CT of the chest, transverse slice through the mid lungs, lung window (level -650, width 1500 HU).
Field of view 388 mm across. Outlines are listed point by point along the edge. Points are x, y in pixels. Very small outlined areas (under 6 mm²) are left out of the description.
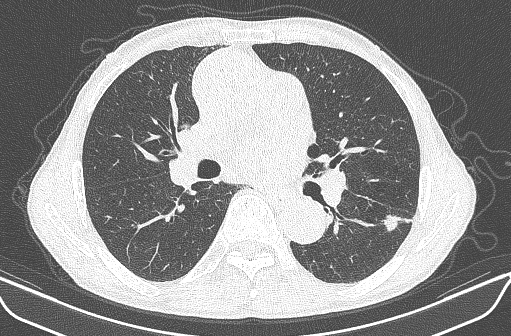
FINDINGS: This slice shows a solid nodule within the mid left lung, with aerated lung around it, posteriorly, about 16 x 14 mm. Outline: 386,214 390,216 398,217 397,222 399,223 398,226 399,228 397,230 395,229 392,232 389,232 385,228 383,220.
Conclusion: Primary lung cancer should be considered.